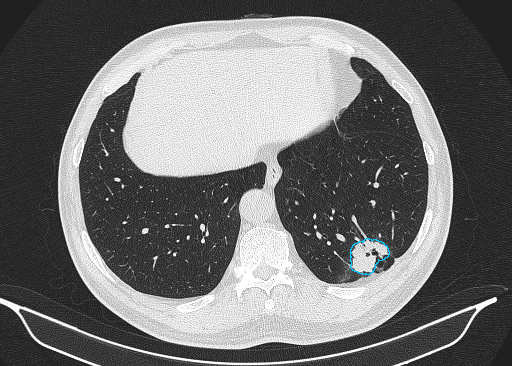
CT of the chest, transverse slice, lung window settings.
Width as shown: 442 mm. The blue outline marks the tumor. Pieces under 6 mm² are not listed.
This slice shows a mass in the lower left lung, surrounded by aerated lung, posteriorly, about 35 by 28 mm. Concerning for primary lung cancer.